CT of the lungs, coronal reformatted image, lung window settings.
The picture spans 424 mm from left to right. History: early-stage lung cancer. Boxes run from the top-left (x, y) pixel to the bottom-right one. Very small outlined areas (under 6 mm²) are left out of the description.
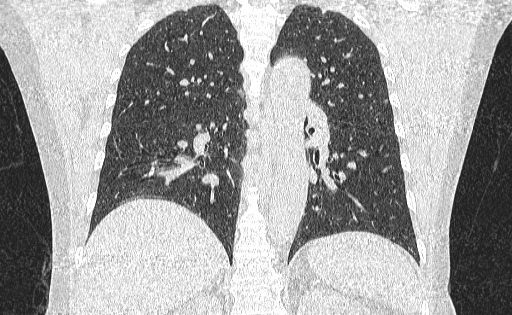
Findings: Nodule within the left lung, about 6 by 6 mm in this plane. Only the margin of the tumor lies in this plane. Its bounding box is (383, 98) to (389, 103).